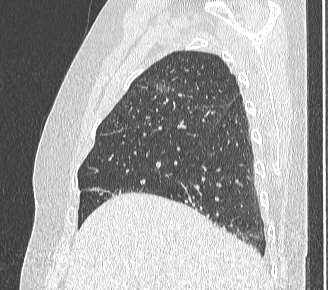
Thoracic CT, sagittal reformat of the right lung, lung window.
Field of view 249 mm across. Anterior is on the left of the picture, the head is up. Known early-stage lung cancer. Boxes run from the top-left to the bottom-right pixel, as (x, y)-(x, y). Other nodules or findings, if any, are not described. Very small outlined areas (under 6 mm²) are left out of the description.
FINDINGS: This plane shows a nodule within the right lung, with aerated lung around it, about 1.4 x 1.3 cm. Its bounding box is (156, 80)-(172, 94).
IMPRESSION: This is the known early-stage lung cancer.